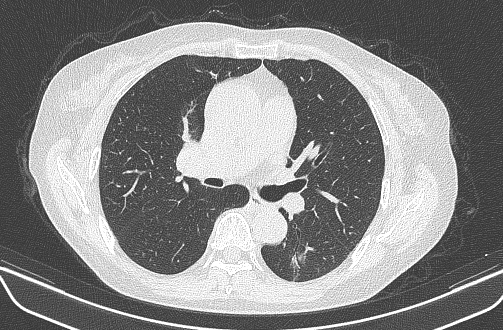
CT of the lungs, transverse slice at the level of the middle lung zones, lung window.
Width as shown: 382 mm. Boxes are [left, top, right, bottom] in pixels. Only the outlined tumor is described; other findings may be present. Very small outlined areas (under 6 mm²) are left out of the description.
Findings: A nodule is seen in the mid left lung, surrounded by aerated lung, toward the back; it measures about 1.6 x 1.3 cm here. Position: [289, 249, 306, 269].
IMPRESSION: Suspicious for primary lung cancer.